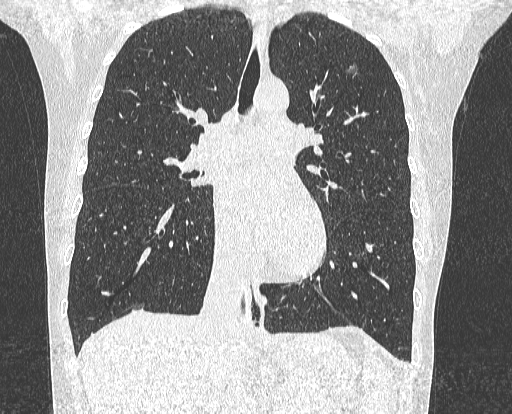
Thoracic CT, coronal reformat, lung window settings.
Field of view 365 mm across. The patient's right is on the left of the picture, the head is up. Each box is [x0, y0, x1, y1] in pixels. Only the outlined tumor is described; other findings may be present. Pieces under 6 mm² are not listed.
Findings: Nodule within the upper left lung, with aerated lung around it, about 11 x 9 mm in this plane. It lies within [346, 63, 359, 76].
Conclusion: Concerning for primary lung cancer.